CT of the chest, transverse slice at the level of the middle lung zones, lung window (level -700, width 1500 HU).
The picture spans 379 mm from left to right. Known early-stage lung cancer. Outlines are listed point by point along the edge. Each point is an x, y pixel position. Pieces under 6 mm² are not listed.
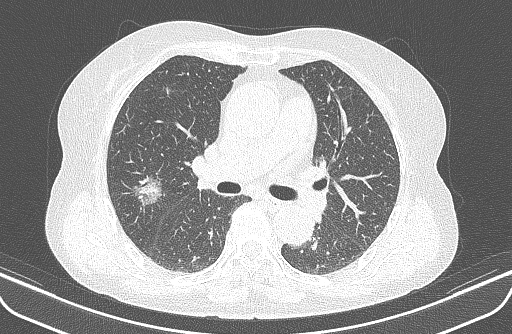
FINDINGS: There is a nodule in the mid right lung, surrounded by aerated lung, measuring about 23 x 20 mm on this slice. Outline: (144, 179) (148, 180) (155, 179) (158, 182) (160, 182) (161, 186) (164, 188) (161, 190) (163, 192) (161, 194) (161, 197) (149, 205) (139, 201) (134, 194) (134, 188) (139, 182) (142, 182).
Conclusion: This is the known early-stage lung cancer.